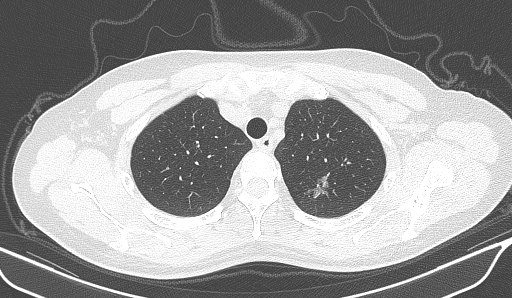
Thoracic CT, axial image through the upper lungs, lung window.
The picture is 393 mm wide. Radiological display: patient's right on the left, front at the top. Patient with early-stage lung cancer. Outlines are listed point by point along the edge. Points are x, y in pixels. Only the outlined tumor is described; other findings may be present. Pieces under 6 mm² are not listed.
Findings: This slice shows a nodule in the upper left lung, toward the back, about 22 by 18 mm. Outline: 319,176 321,177 323,176 327,178 329,194 328,196 324,198 319,198 315,201 312,197 307,195 302,190 302,188 305,185 313,188 316,185 317,183 316,181.
IMPRESSION: In keeping with the known early-stage lung cancer.